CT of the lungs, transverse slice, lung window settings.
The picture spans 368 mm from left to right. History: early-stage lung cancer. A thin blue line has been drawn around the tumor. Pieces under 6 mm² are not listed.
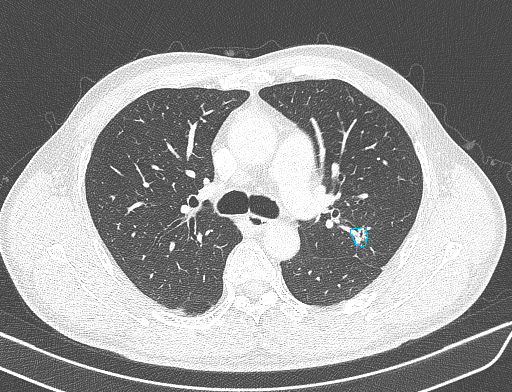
A nodule is seen in the left lung, surrounded by aerated lung; it measures about 14 by 13 mm here. This is the known early-stage lung cancer.